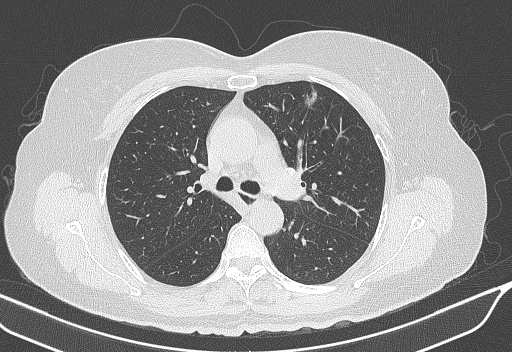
CT of the chest, transverse slice, lung window settings.
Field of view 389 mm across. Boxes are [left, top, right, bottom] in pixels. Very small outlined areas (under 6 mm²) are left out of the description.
A nodule is seen within the left lung, with aerated lung around it, anteriorly; it measures about 1.2 x 1.0 cm here. Its bounding box is [303, 92, 316, 106]. Primary lung cancer should be considered.